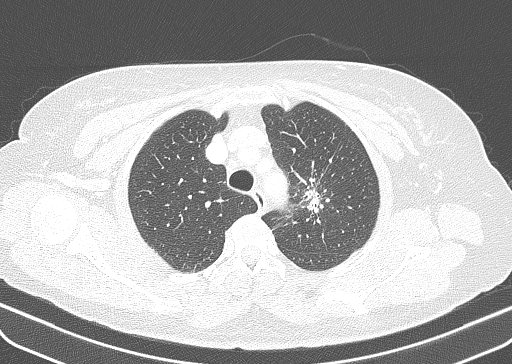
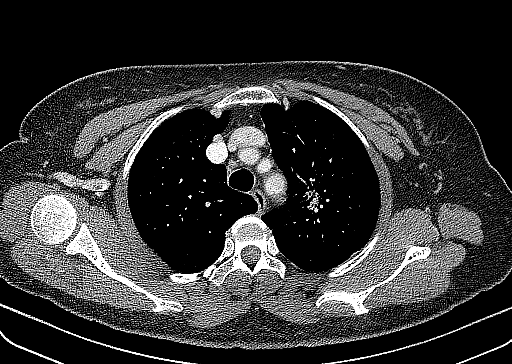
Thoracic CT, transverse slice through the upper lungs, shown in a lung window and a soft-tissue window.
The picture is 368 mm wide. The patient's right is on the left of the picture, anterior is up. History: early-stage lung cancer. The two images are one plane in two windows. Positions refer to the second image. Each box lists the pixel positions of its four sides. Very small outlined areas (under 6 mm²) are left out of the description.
Description: A lesion is seen within the upper left lung, with aerated lung around it; it measures about 1.9 x 1.4 cm here. This slice lies near the lower end of the tumor. It lies within left=302, top=188, right=321, bottom=211.